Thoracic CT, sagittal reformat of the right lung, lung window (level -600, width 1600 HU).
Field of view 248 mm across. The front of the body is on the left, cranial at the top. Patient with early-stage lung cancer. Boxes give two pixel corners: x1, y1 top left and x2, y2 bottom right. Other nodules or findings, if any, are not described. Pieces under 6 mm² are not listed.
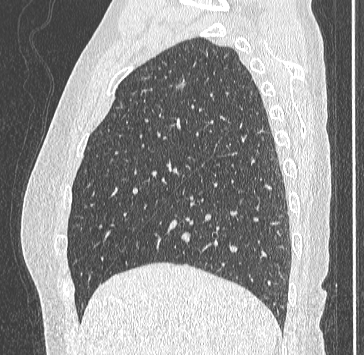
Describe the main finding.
Nodule within the upper right lung, with aerated lung around it, about 14 x 10 mm in this plane. This is the known early-stage lung cancer.
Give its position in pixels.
Location on the image: x1=169 y1=78 x2=187 y2=91.